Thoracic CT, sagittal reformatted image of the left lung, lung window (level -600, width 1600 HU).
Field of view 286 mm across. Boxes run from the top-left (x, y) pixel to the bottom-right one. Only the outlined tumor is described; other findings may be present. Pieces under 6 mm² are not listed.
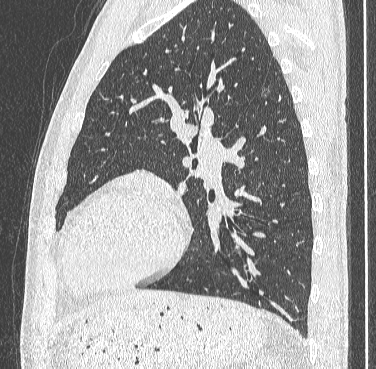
FINDINGS: This plane shows a nodule in the upper left lung, surrounded by aerated lung, posteriorly, about 6 by 5 mm. This plane passes near the tumor's edge. Location on the image: (261, 87) to (266, 94).